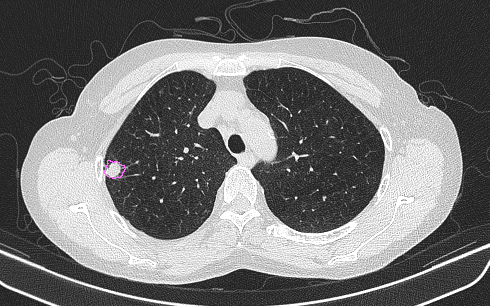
Thoracic CT, axial image at the level of the upper lung zones, lung window settings.
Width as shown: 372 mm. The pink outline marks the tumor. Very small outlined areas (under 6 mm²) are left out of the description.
Findings: There is a solid nodule in the upper right lung, measuring about 16 by 14 mm on this slice.
IMPRESSION: Primary lung cancer should be considered.